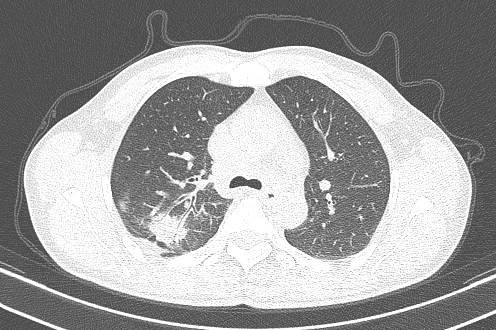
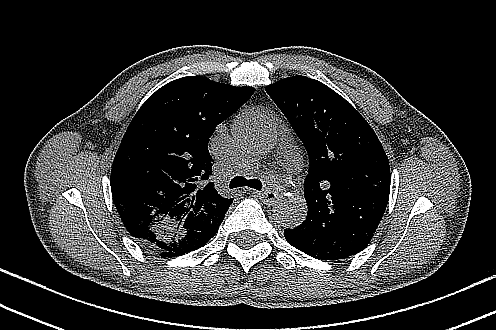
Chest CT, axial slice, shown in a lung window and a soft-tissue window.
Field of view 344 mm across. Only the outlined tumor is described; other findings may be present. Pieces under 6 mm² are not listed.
Findings: Solid lesion in the right lung, toward the back, about 28 by 25 mm in this plane.
IMPRESSION: Primary lung cancer should be considered.